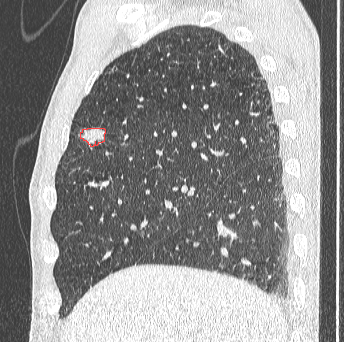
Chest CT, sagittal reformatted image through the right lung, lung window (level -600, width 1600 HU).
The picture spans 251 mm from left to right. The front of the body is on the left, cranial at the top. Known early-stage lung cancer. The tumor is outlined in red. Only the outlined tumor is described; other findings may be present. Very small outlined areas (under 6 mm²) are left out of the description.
{"findings": "Solid nodule in the mid right lung, surrounded by aerated lung, toward the front, about 18 by 13 mm in this plane.", "impression": "In keeping with the known early-stage lung cancer."}